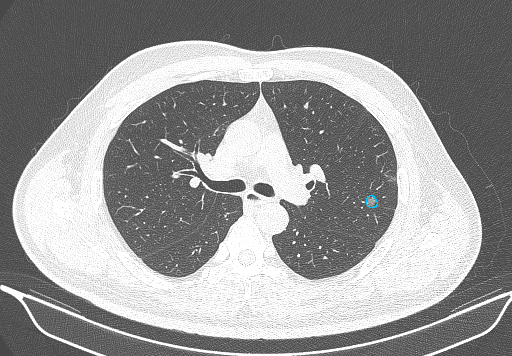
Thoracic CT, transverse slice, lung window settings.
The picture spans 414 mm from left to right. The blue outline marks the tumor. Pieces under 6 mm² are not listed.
- Findings: There is a nodule within the left lung, with aerated lung around it, measuring about 9 by 8 mm on this slice. This slice lies near the upper end of the tumor.